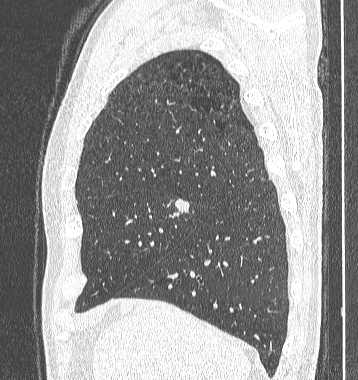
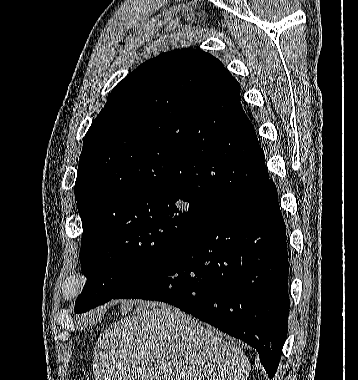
Thoracic CT, sagittal reformatted image of the right lung, shown in a lung window and a soft-tissue window.
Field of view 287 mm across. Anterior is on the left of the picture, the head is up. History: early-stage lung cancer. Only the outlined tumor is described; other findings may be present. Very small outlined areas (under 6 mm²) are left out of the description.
- Findings: There is a solid nodule within the right lung, with aerated lung around it, measuring about 1.6 x 1.3 cm on this plane.
- Impression: In keeping with the known early-stage lung cancer.